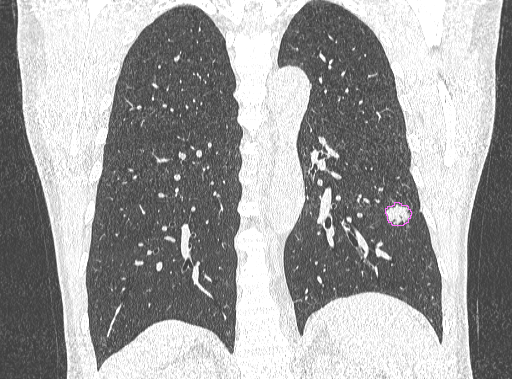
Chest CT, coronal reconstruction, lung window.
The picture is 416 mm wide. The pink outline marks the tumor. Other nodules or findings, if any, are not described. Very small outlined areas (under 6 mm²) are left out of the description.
A solid nodule is seen within the left lung, with aerated lung around it; it measures about 21 x 18 mm here. Concerning for primary lung cancer.